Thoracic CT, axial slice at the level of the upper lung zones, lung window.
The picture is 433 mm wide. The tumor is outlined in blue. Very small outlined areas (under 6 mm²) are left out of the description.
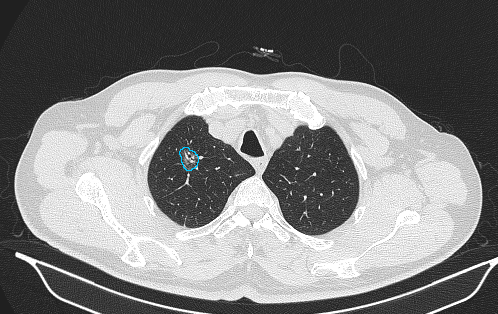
FINDINGS: This slice shows a nodule within the upper right lung, with aerated lung around it, about 20 by 14 mm.
Conclusion: Suspicious for primary lung cancer.